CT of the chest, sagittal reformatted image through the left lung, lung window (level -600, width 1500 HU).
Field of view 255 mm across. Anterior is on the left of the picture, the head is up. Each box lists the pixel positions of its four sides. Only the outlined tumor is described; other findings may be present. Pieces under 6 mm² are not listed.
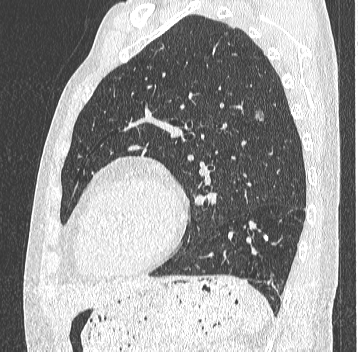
FINDINGS: This plane shows a nodule within the left lung, with aerated lung around it, toward the back, about 13 by 10 mm. Its bounding box is left=255, top=108, right=266, bottom=124.
Conclusion: Suspicious for primary lung cancer.